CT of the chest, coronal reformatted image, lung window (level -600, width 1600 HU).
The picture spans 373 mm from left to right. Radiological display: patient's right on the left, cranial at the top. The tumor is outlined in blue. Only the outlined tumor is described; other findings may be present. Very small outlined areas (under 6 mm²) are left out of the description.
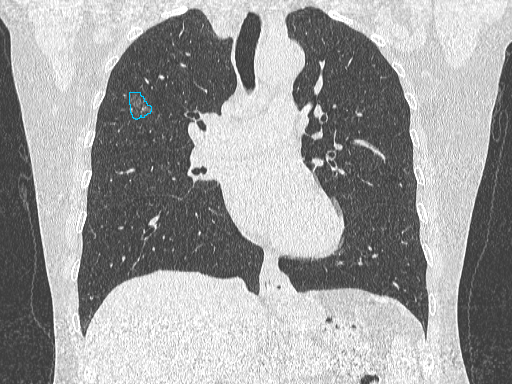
FINDINGS: There is a ground-glass nodule within the right lung, with aerated lung around it, measuring about 20 by 16 mm on this plane.
Impression: Concerning for primary lung cancer.